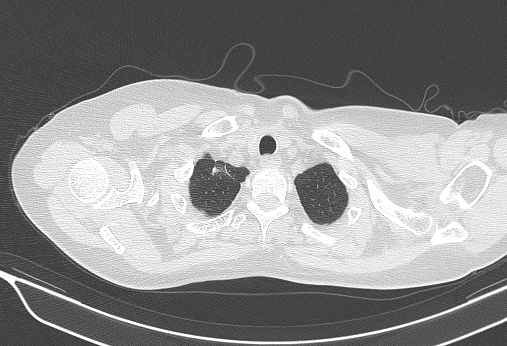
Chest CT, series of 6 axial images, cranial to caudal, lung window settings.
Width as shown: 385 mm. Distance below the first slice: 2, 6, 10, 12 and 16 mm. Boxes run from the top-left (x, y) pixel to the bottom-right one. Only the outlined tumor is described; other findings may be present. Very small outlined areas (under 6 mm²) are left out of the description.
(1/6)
Nodule within the upper right lung, about 15 x 10 mm in this plane.
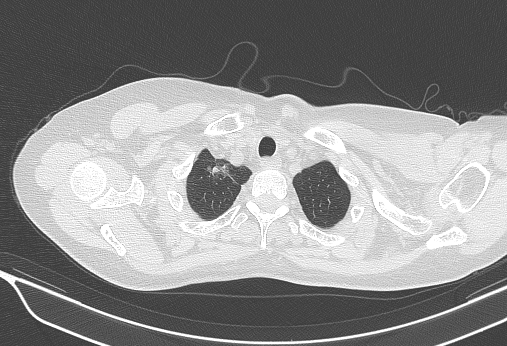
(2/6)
This slice shows a nodule within the upper right lung, about 1.8 x 1.3 cm.
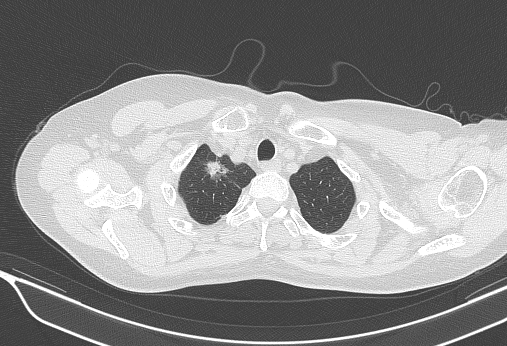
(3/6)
A nodule is seen within the upper right lung, with aerated lung around it; it measures about 18 x 14 mm here.
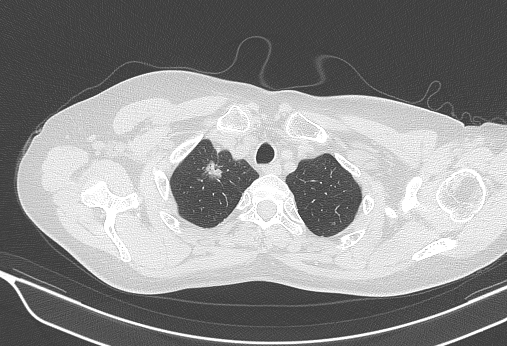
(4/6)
It measures about 1.5 x 1.3 cm on this slice.
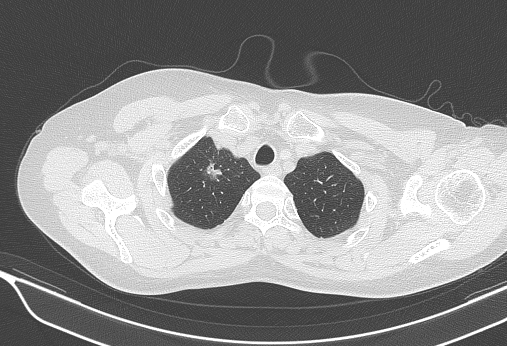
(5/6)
It measures about 1.4 x 1.2 cm on this slice. Position: (206, 161) to (222, 178).
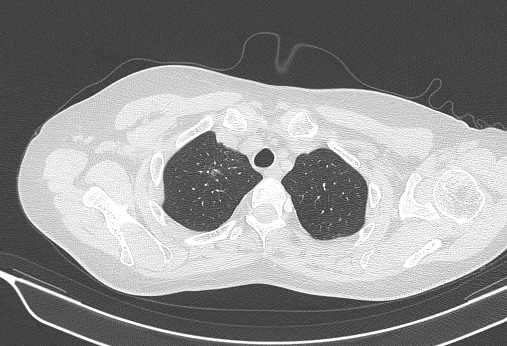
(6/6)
The nodule measures about 9 x 8 mm here. The tumor is larger on the slices above. Location on the image: (209, 168) to (219, 176).
IMPRESSION: Nodule measuring 1.8 x 1.4 cm on its widest slice and 20 mm from top to bottom, volume about 2.2 mL. Concerning for primary lung cancer.